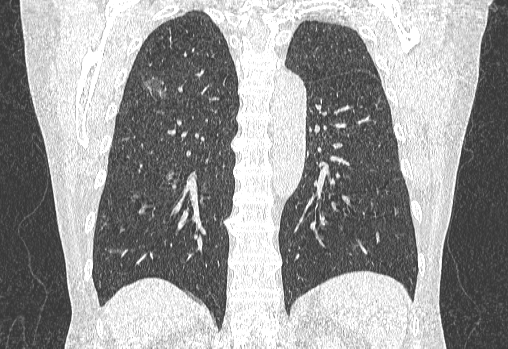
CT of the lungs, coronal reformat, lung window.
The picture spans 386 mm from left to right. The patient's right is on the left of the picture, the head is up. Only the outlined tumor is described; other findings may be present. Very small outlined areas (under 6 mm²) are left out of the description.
There is a nodule in the upper right lung, surrounded by aerated lung, measuring about 17 by 16 mm on this plane. Concerning for primary lung cancer.